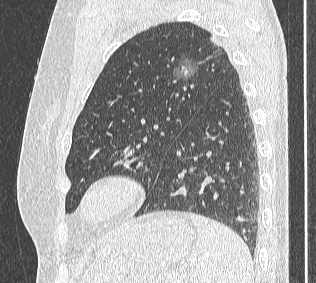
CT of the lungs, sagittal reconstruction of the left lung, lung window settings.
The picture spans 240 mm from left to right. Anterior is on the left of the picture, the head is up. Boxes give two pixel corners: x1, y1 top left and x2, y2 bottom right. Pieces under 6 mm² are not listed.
{"findings": "There is a nodule in the upper left lung, surrounded by aerated lung, measuring about 2.2 x 1.8 cm on this plane.", "position": "x1=173 y1=55 x2=198 y2=81.", "impression": "Concerning for primary lung cancer."}